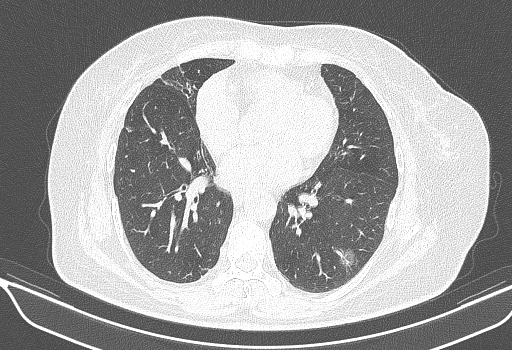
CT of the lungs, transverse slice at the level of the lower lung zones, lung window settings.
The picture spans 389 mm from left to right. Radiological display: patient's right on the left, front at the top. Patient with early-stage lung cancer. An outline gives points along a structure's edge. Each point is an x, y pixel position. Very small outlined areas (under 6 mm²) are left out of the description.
A nodule is seen within the lower left lung, with aerated lung around it, posteriorly; it measures about 1.5 x 1.3 cm here. Its outline runs through 340,249 348,250 353,253 354,258 353,262 350,265 347,266 340,262 339,259 341,255 338,252. In keeping with the known early-stage lung cancer.